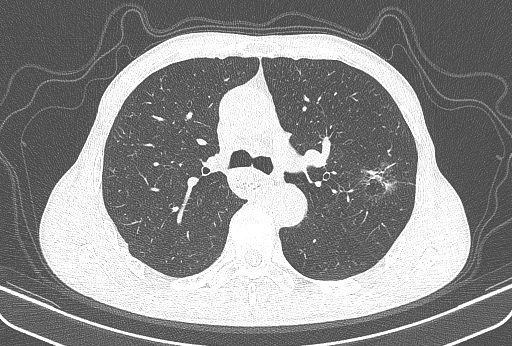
Thoracic CT, transverse slice through the mid lungs, lung window (level -700, width 1500 HU).
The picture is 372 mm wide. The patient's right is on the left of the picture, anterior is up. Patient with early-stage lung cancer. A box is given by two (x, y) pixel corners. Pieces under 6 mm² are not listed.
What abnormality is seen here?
This slice shows a nodule within the mid left lung, with aerated lung around it, about 28 by 27 mm. In keeping with the known early-stage lung cancer.
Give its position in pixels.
Location on the image: (360, 162)-(397, 196).